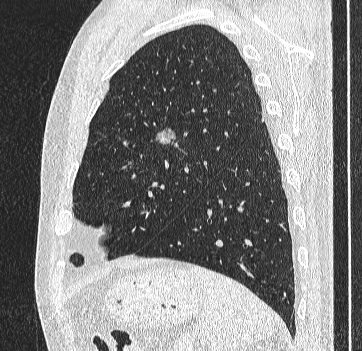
Chest CT, sagittal reformat of the left lung, lung window settings.
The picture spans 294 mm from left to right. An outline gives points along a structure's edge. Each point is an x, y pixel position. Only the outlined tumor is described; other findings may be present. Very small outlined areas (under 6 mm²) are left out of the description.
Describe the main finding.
A solid nodule is seen within the mid left lung, with aerated lung around it; it measures about 20 x 16 mm here. Concerning for primary lung cancer.
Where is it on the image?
Outline: 166,127 172,130 173,133 177,135 176,145 173,145 172,147 170,147 168,144 160,144 156,139 156,132 158,130 162,130 163,132 164,128.